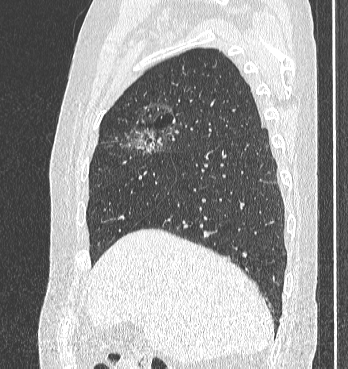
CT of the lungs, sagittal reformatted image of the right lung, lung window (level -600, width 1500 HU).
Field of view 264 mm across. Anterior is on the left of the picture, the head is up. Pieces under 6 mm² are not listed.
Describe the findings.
There is a mass in the mid right lung, surrounded by aerated lung, measuring about 54 by 36 mm on this plane. Primary lung cancer should be considered.